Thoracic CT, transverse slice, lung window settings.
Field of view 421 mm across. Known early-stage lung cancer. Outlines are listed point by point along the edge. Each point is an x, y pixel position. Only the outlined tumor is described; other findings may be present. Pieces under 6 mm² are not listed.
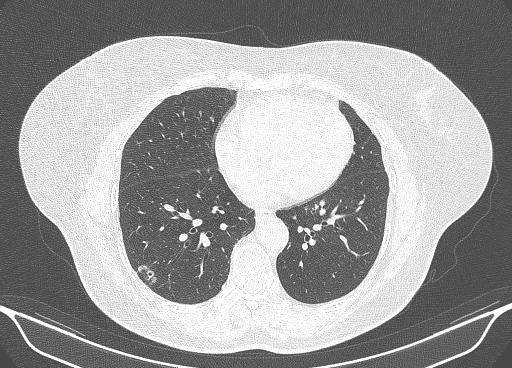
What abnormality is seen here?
There is a nodule within the right lung, with aerated lung around it, posteriorly, measuring about 16 by 10 mm on this slice. In keeping with the known early-stage lung cancer.
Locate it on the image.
Its edge follows 143,265 145,265 153,272 156,273 157,275 156,278 147,281 145,279 145,274 141,271 141,267.